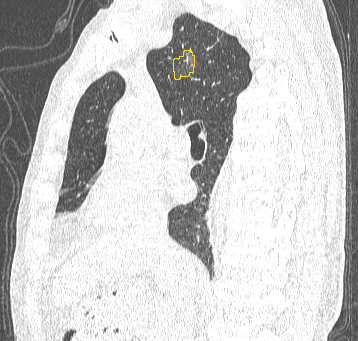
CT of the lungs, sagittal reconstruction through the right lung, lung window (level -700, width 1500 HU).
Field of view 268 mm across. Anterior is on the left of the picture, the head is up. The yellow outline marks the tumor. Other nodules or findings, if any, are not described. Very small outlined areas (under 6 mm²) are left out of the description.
A pure ground-glass nodule is seen in the upper right lung; it measures about 2.4 x 1.6 cm here. Primary lung cancer should be considered.